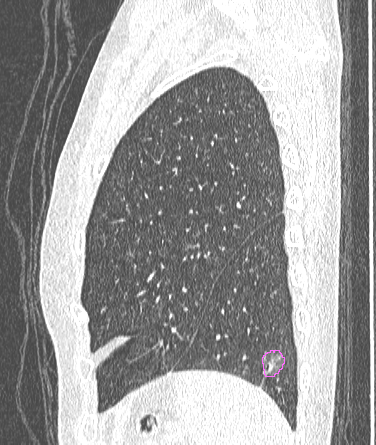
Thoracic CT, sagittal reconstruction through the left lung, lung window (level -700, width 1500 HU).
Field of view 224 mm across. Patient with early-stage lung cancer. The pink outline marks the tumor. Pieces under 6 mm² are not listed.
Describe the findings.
Nodule within the lower left lung, with aerated lung around it, toward the back, about 17 x 13 mm in this plane. In keeping with the known early-stage lung cancer.